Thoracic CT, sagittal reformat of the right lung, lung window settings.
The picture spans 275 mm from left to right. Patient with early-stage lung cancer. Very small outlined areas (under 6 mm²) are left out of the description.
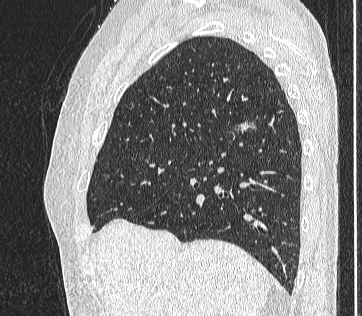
A nodule is seen in the mid right lung, surrounded by aerated lung, toward the back; it measures about 20 x 15 mm here. This is the known early-stage lung cancer.